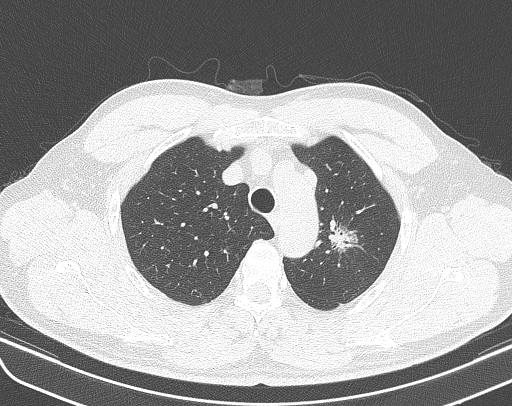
CT of the lungs, transverse slice, lung window settings.
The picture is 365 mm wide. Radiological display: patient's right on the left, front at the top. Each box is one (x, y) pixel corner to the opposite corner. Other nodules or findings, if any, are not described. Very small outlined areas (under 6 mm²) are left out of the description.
{"findings": "Nodule in the upper left lung, surrounded by aerated lung, about 2.2 x 2.1 cm in this plane.", "position": "(328, 224) to (357, 253).", "impression": "Concerning for primary lung cancer."}